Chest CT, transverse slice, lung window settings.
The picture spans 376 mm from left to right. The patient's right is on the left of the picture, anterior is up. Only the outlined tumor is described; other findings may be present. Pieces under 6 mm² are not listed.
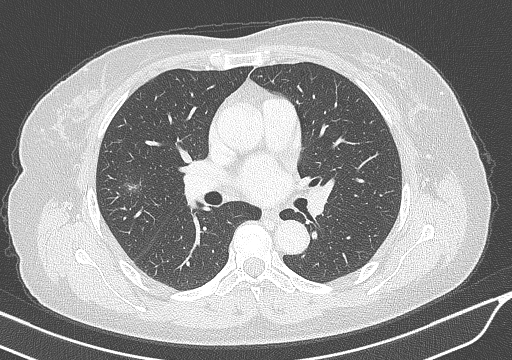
- Findings: Nodule within the mid right lung, with aerated lung around it, about 16 by 12 mm in this plane.
- Impression: Suspicious for primary lung cancer.